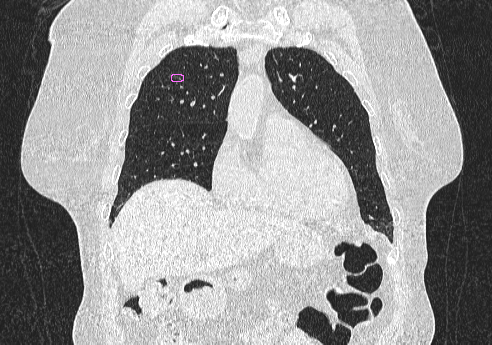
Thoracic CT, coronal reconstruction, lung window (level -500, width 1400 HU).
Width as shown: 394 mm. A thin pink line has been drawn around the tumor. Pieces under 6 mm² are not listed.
Nodule in the upper right lung, surrounded by aerated lung, about 9 x 6 mm in this plane. This plane passes near the tumor's edge.